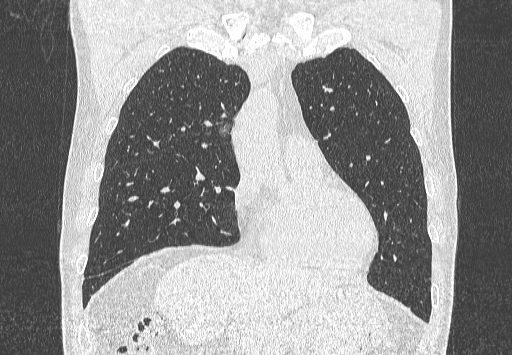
Thoracic CT, coronal reformatted image, lung window.
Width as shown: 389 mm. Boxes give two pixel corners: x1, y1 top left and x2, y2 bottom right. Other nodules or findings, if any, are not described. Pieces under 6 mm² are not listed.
{"findings": "This plane shows a nodule in the mid right lung, about 1.6 x 1.0 cm.", "position": "x1=216 y1=120 x2=230 y2=139.", "impression": "Concerning for primary lung cancer."}